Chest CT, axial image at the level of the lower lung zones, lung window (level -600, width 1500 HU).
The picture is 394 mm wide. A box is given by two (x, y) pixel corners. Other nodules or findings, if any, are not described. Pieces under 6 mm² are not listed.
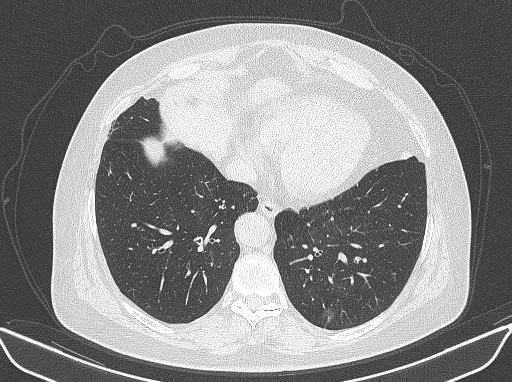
- Findings: This slice shows a nodule in the lower left lung, surrounded by aerated lung, toward the back, about 12 by 10 mm. This slice lies near the lower end of the tumor.
- Position: Its bounding box is (323, 309)-(335, 322).